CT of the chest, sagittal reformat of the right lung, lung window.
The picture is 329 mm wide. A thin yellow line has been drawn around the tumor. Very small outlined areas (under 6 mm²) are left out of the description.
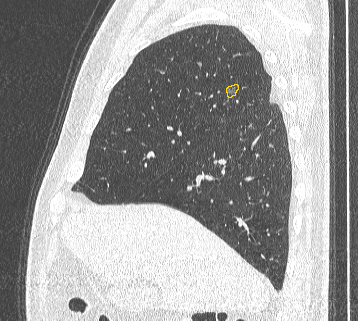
Findings: This plane shows a ground-glass nodule in the right lung, surrounded by aerated lung, toward the back, about 13 by 9 mm.
Conclusion: Primary lung cancer should be considered.